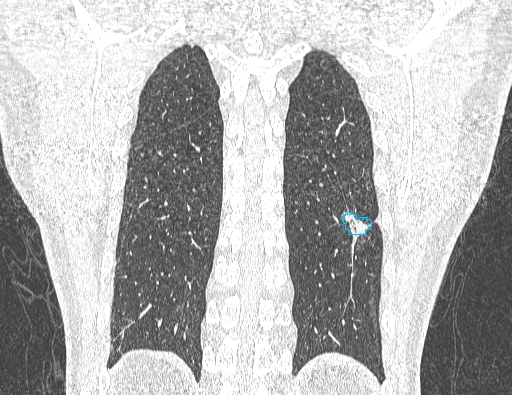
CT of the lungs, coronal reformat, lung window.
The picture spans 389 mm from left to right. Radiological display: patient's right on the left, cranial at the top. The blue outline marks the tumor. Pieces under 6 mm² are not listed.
Findings: This plane shows a nodule within the left lung, with aerated lung around it, about 2.2 x 1.5 cm.
IMPRESSION: Suspicious for primary lung cancer.